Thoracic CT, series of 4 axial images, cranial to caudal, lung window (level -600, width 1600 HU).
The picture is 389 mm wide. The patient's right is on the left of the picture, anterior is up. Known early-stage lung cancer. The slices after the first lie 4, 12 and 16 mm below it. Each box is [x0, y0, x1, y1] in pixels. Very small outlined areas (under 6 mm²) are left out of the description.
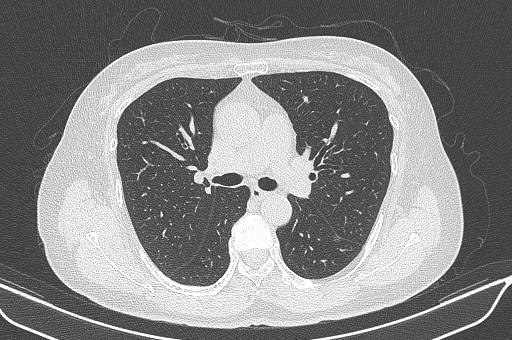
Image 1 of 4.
There is a nodule in the mid left lung, surrounded by aerated lung, toward the back, measuring about 10 x 9 mm on this slice. The tumor is larger on the slices below. It lies within [333, 234, 345, 245].
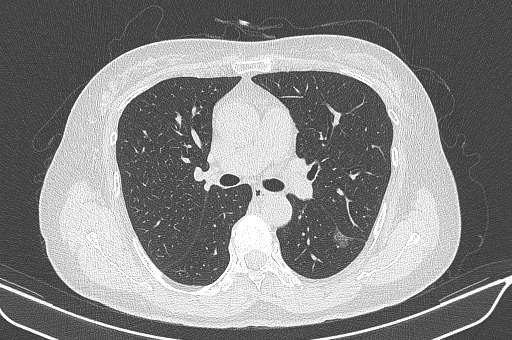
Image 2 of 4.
It measures about 17 x 14 mm on this slice. Its bounding box is [332, 227, 351, 248].
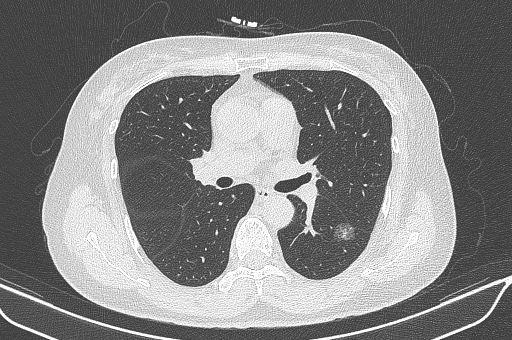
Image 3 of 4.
The nodule measures about 2.2 x 1.7 cm here. Position: [332, 222, 357, 242].
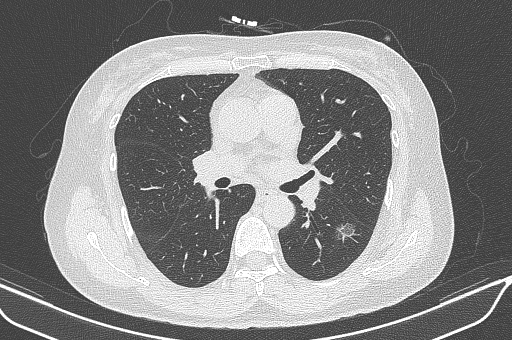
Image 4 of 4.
It measures about 18 x 15 mm on this slice. Its bounding box is [335, 222, 356, 241].
IMPRESSION: Nodule measuring 2.2 x 1.7 cm on its widest slice and 24 mm from top to bottom, volume about 3.4 mL. In keeping with the known early-stage lung cancer.